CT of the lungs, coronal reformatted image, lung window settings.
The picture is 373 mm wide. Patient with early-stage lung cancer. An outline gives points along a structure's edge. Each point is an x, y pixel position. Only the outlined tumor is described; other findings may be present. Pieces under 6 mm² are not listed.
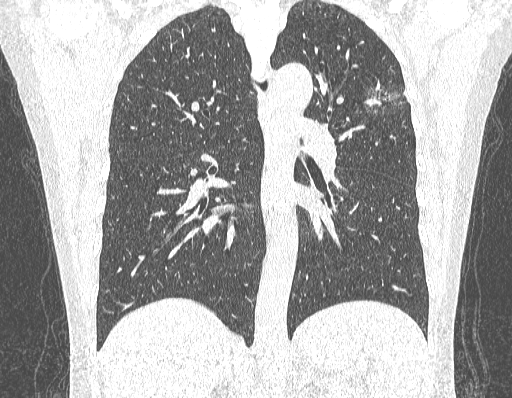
Mass within the upper left lung, about 3.4 x 2.7 cm in this plane. Its outline runs through (391, 80) (395, 81) (397, 84) (398, 82) (401, 82) (405, 86) (405, 90) (399, 95) (403, 100) (400, 109) (394, 116) (390, 116) (384, 112) (368, 112) (366, 109) (366, 103) (369, 98) (370, 89) (375, 88) (380, 82) (383, 82) (386, 85) (387, 82). In keeping with the known early-stage lung cancer.